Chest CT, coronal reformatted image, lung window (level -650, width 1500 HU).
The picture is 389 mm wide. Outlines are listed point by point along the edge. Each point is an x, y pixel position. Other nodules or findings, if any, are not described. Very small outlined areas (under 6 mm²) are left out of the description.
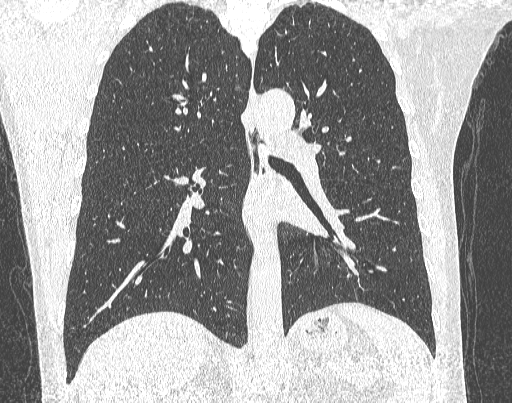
Nodule in the lower left lung, surrounded by aerated lung, about 12 x 9 mm in this plane. This plane passes near the tumor's edge. Its edge follows (352, 266) (354, 266) (358, 270) (358, 274) (357, 275) (354, 274) (351, 270) (350, 273) (352, 277) (351, 275) (350, 278) (346, 278) (345, 275) (348, 273).